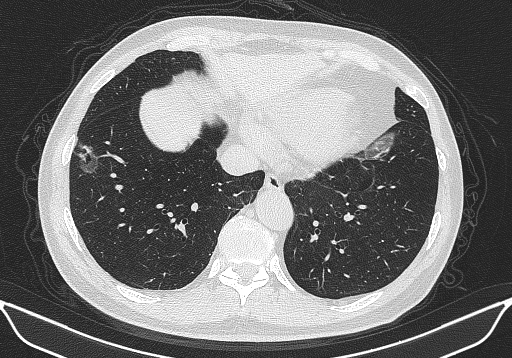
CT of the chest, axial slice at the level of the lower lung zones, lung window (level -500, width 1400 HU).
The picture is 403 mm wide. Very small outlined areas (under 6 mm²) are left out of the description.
A nodule is seen in the lower right lung, surrounded by aerated lung; it measures about 2.4 x 1.8 cm here. Suspicious for primary lung cancer.